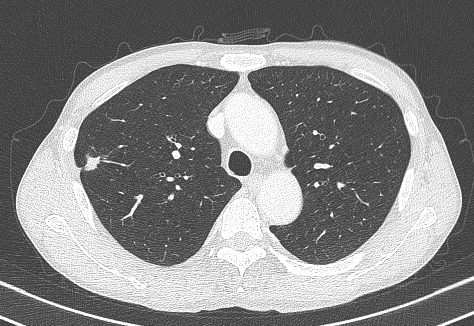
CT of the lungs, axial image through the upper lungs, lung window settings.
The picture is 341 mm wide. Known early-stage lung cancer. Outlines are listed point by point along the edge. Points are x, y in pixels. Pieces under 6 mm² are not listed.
{"findings": "A nodule is seen in the upper right lung, surrounded by aerated lung; it measures about 2.0 x 1.4 cm here.", "position": "Its outline runs through 86,154 89,154 89,156 93,158 98,155 107,155 108,159 98,166 96,169 87,172 84,169 85,166 84,164 87,160.", "impression": "In keeping with the known early-stage lung cancer."}